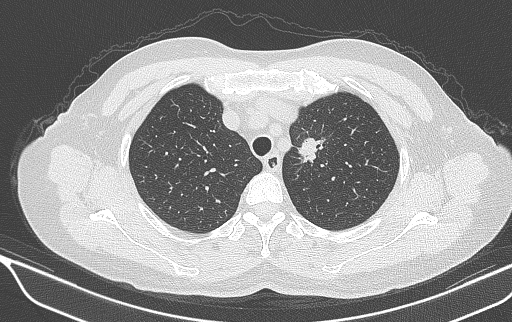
Chest CT, axial slice at the level of the upper lung zones, lung window settings.
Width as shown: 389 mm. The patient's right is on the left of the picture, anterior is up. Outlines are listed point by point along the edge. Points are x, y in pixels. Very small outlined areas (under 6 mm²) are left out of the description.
Description: A lesion is seen in the upper left lung; it measures about 2.2 x 1.6 cm here. Its edge follows (310, 137) (314, 140) (316, 139) (322, 140) (323, 147) (322, 149) (317, 150) (316, 152) (317, 156) (311, 162) (304, 162) (303, 161) (304, 156) (300, 154) (298, 149) (303, 144) (304, 140).
Conclusion: Concerning for primary lung cancer.